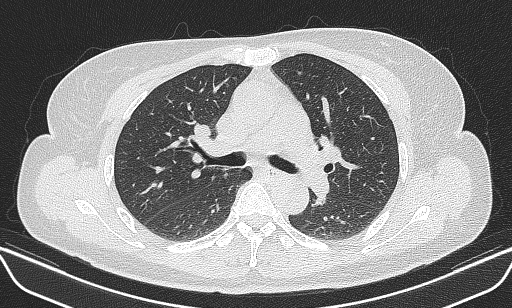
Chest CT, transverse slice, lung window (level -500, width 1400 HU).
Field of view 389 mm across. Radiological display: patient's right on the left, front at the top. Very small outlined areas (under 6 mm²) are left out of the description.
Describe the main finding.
Nodule in the mid right lung, surrounded by aerated lung, toward the back, about 15 by 11 mm in this plane. Primary lung cancer should be considered.